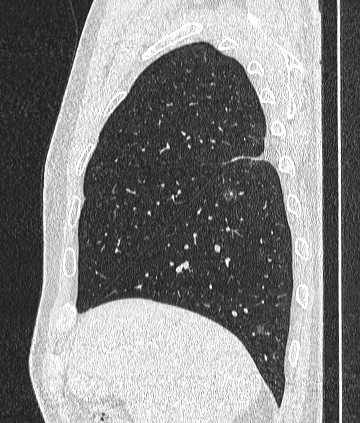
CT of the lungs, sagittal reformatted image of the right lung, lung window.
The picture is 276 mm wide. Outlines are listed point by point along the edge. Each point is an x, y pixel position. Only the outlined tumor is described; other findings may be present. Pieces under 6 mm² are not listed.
{"findings": "There is a pure ground-glass nodule within the lower right lung, with aerated lung around it, toward the back, measuring about 15 x 8 mm on this plane.", "position": "Its edge follows (257, 323) (260, 323) (265, 328) (265, 334) (267, 335) (267, 338) (265, 334) (264, 335) (258, 334) (256, 330).", "impression": "Suspicious for primary lung cancer."}